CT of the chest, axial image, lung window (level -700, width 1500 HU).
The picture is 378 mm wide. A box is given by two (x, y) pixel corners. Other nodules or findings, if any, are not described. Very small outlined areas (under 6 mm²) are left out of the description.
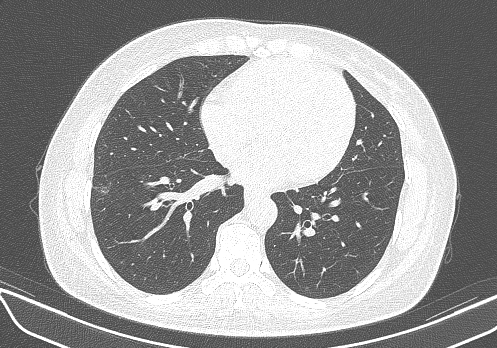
On this image: Nodule in the lower right lung, surrounded by aerated lung, about 10 x 6 mm in this plane. It lies within (99, 184)-(109, 193).
Conclusion: Suspicious for primary lung cancer.